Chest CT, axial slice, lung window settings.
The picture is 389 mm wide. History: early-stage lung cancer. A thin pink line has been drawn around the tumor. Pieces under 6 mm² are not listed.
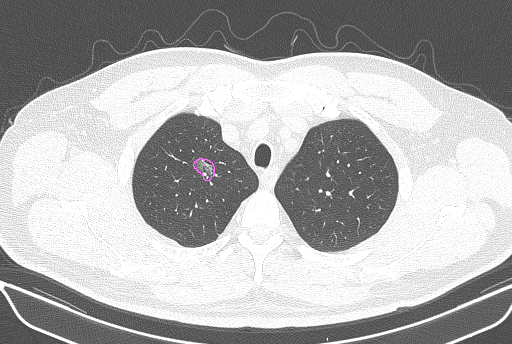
On this image: A nodule is seen in the upper right lung, surrounded by aerated lung; it measures about 1.7 x 1.4 cm here.
Summary: In keeping with the known early-stage lung cancer.